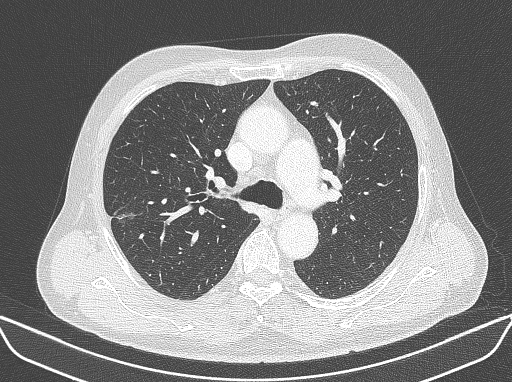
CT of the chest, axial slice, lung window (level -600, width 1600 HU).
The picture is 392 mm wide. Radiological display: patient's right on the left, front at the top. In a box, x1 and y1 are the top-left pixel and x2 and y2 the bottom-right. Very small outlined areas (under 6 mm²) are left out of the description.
On this image: This slice shows a nodule within the right lung, with aerated lung around it, about 13 by 8 mm. This slice lies near the upper end of the tumor. Position: x1=119 y1=212 x2=134 y2=222.